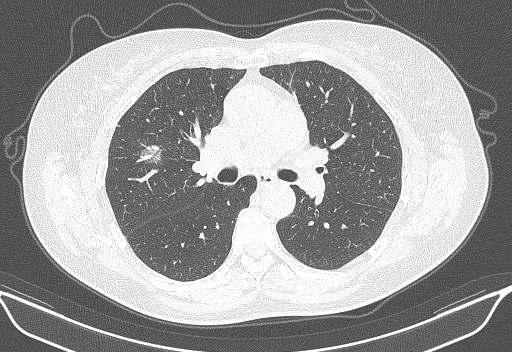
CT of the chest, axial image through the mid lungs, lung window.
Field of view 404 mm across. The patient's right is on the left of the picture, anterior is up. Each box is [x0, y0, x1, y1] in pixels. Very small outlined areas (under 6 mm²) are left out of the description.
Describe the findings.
There is a nodule within the mid right lung, with aerated lung around it, measuring about 19 by 18 mm on this slice. Concerning for primary lung cancer.
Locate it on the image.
Location on the image: [140, 144, 162, 164].